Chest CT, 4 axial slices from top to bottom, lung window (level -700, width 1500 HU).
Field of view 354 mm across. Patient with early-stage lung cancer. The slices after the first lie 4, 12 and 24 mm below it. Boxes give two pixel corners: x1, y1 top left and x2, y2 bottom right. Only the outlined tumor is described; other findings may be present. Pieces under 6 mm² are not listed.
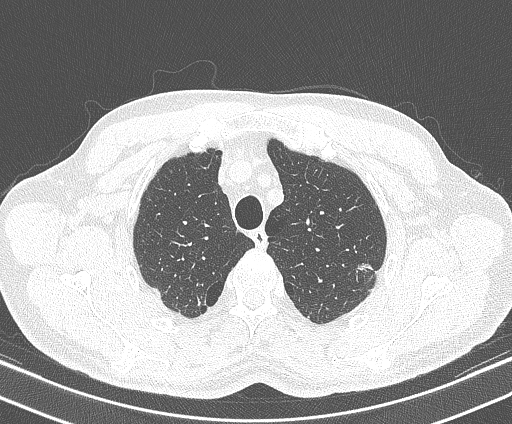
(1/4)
Nodule in the upper left lung, surrounded by aerated lung, toward the back, about 13 x 9 mm in this plane. Location on the image: x1=358 y1=264 x2=373 y2=278.
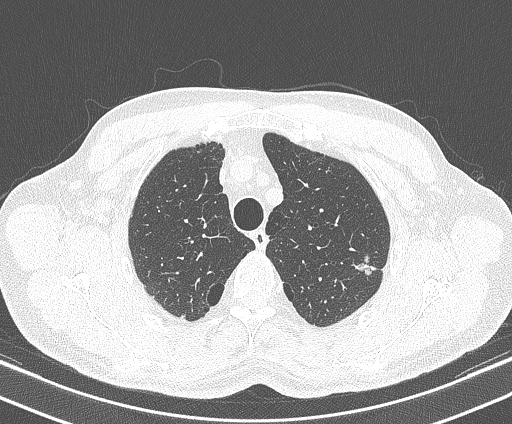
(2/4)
It measures about 15 x 14 mm on this slice. It lies within x1=356 y1=255 x2=376 y2=275.
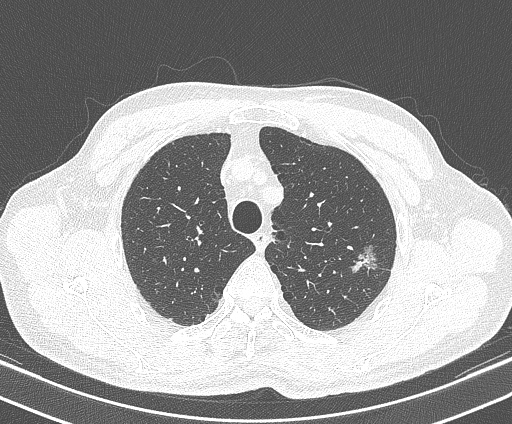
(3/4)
At this level it is about 23 by 17 mm. Location on the image: x1=352 y1=245 x2=377 y2=271.
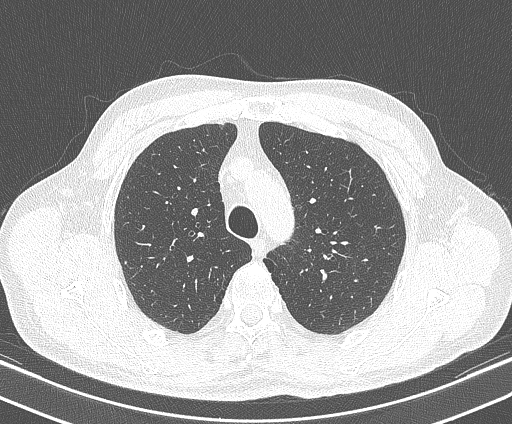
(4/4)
It measures about 10 by 6 mm on this slice. This slice lies near the lower end of the tumor. Its bounding box is x1=358 y1=257 x2=368 y2=265.
Impression: Nodule measuring 23 x 17 mm on its widest slice and 28 mm from top to bottom, volume about 3.7 mL. In keeping with the known early-stage lung cancer.